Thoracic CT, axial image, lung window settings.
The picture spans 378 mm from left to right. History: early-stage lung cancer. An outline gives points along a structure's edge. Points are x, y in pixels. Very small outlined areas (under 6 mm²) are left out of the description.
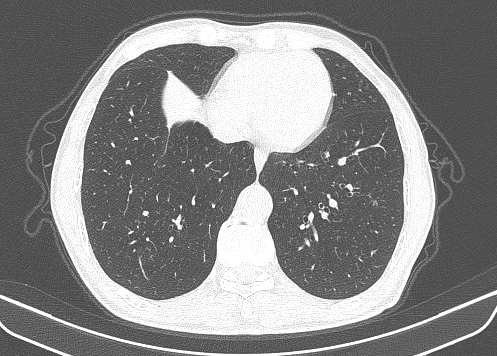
{"findings": "A nodule is seen in the lower left lung, surrounded by aerated lung; it measures about 6 x 4 mm here. The tumor is larger on the slices above.", "position": "Its outline runs through (373, 201) (375, 201) (376, 207) (374, 207)."}